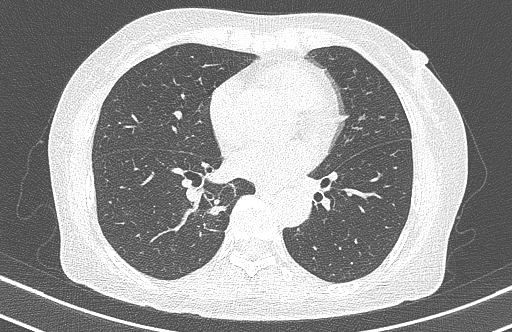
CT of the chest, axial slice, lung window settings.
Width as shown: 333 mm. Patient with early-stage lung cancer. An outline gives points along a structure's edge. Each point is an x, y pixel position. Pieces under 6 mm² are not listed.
Findings: A lesion is seen in the right lung, posteriorly; it measures about 17 by 10 mm here. The tumor is larger on the slices above. Outline: (217, 205) (225, 206) (225, 211) (221, 213) (211, 214) (210, 215) (213, 216) (213, 219) (210, 219) (209, 223) (206, 223) (204, 215) (208, 213) (208, 207).